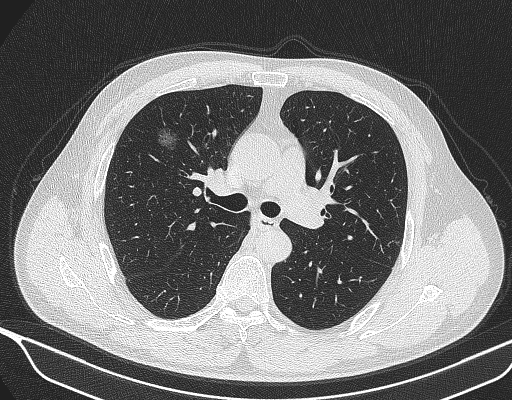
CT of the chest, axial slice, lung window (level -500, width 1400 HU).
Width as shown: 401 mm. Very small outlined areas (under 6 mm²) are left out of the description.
On this image: This slice shows a ground-glass nodule in the mid right lung, surrounded by aerated lung, anteriorly, about 1.9 x 1.5 cm.
Impression: Suspicious for primary lung cancer.